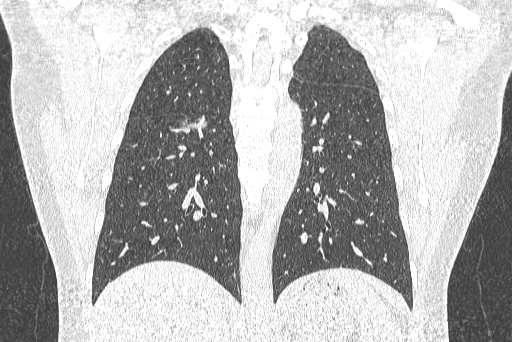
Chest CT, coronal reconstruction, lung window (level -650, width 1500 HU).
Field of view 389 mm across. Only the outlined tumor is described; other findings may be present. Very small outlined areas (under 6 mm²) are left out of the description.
There is a nodule in the mid right lung, surrounded by aerated lung, measuring about 21 by 16 mm on this plane. Suspicious for primary lung cancer.